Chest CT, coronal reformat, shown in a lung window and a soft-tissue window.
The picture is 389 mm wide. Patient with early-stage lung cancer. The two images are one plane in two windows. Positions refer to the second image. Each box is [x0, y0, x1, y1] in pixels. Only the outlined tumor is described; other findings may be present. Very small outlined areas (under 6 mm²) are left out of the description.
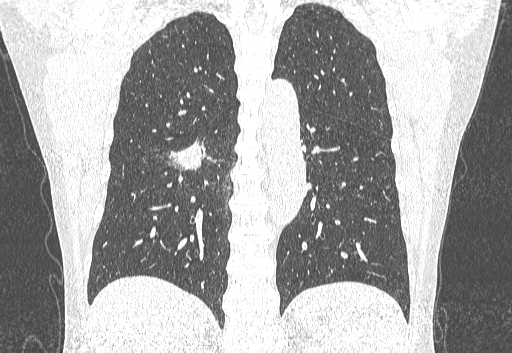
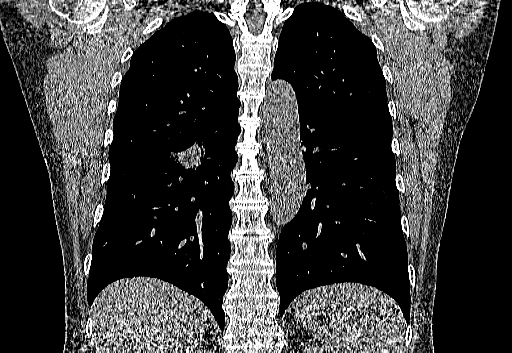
Description: There is a mass within the mid right lung, with aerated lung around it, measuring about 32 by 23 mm on this plane. Location on the image: [167, 146, 207, 174].
IMPRESSION: In keeping with the known early-stage lung cancer.